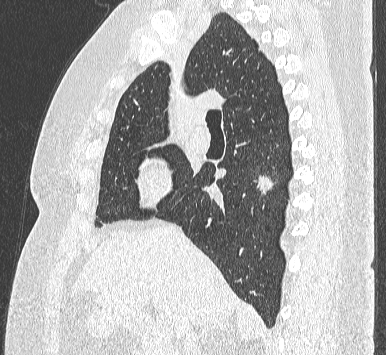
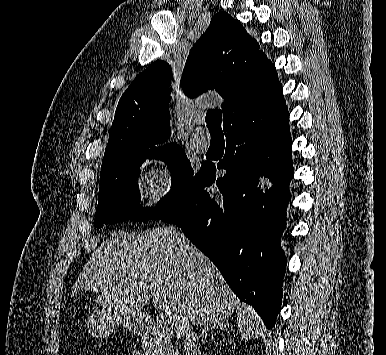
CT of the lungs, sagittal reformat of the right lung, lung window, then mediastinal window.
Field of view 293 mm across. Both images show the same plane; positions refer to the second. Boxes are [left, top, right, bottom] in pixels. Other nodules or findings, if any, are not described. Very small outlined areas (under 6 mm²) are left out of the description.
Description: This plane shows a solid nodule within the right lung, posteriorly, about 1.9 x 1.6 cm. Its bounding box is [254, 174, 274, 196].
Impression: Concerning for primary lung cancer.